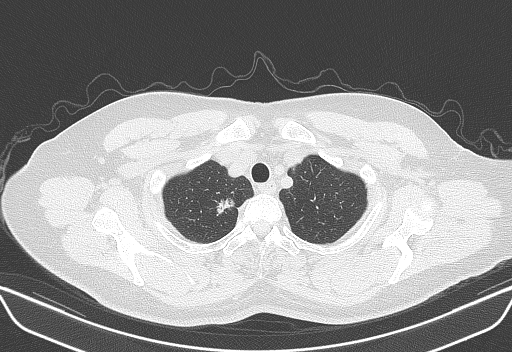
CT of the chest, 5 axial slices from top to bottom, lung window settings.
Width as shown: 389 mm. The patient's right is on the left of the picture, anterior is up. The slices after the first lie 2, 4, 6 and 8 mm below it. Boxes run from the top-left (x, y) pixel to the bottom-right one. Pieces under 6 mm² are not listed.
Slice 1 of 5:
Solid nodule within the upper right lung, about 15 x 12 mm in this plane.
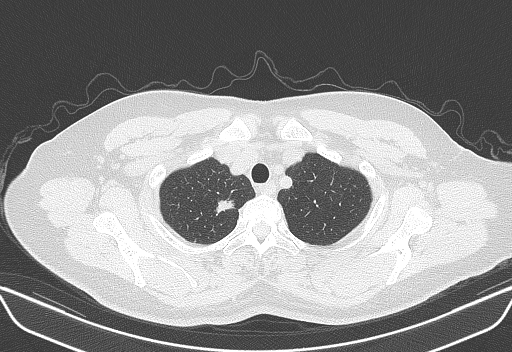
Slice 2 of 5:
It measures about 16 by 11 mm on this slice.
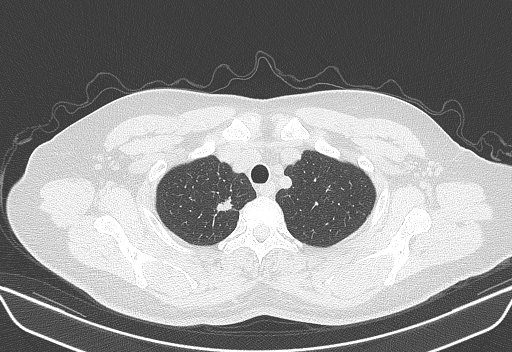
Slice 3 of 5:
The solid nodule measures about 1.5 x 1.1 cm here.
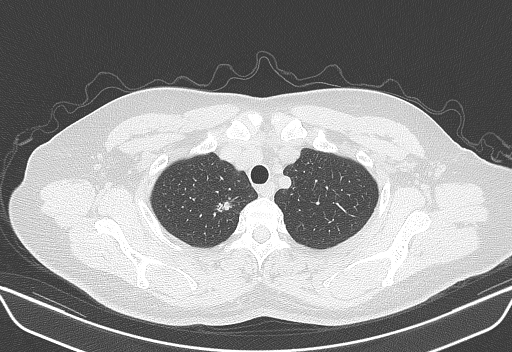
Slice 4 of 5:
At this level it is about 13 x 10 mm. It lies within (217, 202) to (233, 212).
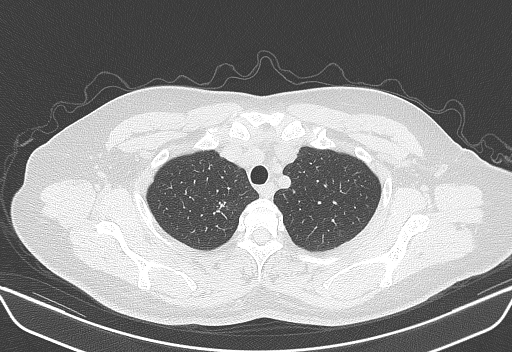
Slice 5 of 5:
The nodule measures about 9 x 7 mm here. This slice lies near the lower end of the tumor. It lies within (219, 202) to (230, 210).
Impression: The solid nodule measures 16 x 11 mm at its widest and spans 14 mm craniocaudally. Suspicious for primary lung cancer.